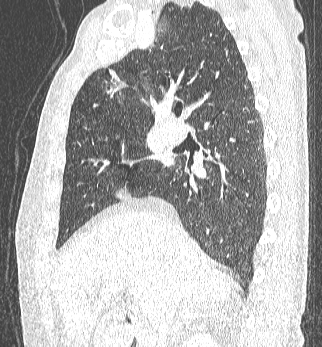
CT of the lungs, sagittal reformatted image of the right lung, lung window (level -650, width 1500 HU).
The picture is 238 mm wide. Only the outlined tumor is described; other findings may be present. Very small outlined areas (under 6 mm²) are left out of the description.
On this image: Lesion within the upper right lung, with aerated lung around it, anteriorly, about 20 x 9 mm in this plane. This plane passes near the tumor's edge.